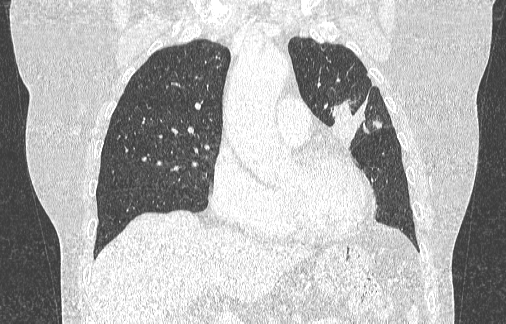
CT of the chest, coronal reformatted image, lung window (level -600, width 1600 HU).
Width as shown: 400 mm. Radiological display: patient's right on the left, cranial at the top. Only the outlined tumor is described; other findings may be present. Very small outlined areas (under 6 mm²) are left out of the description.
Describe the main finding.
This plane shows a mass in the mid left lung, about 31 by 24 mm. Suspicious for primary lung cancer.